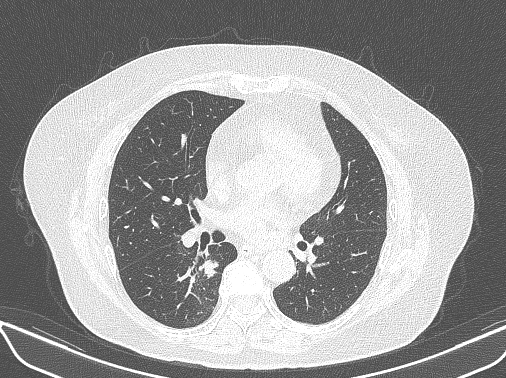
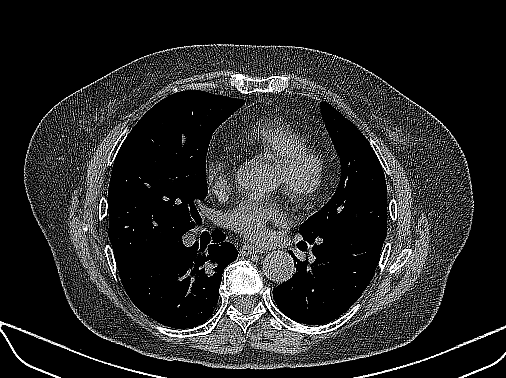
Chest CT, axial image through the mid lungs, lung window, then mediastinal window.
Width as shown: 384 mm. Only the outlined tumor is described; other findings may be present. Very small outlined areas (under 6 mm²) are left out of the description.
{"findings": "This slice shows a lesion within the mid right lung, posteriorly, about 15 x 13 mm. The tumor is larger on the slices below."}